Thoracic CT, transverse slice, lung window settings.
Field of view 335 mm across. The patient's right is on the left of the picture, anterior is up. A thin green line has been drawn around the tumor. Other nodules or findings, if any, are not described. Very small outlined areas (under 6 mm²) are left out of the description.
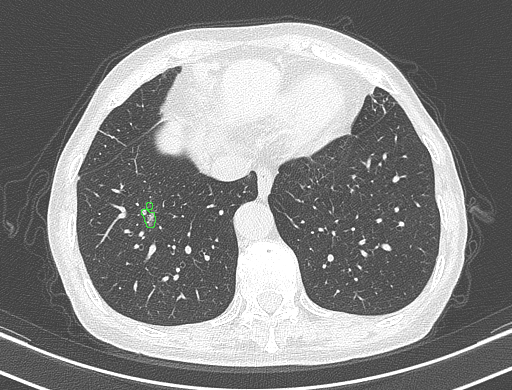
Description: Two separate areas of tumor are outlined on this slice. The tumor lies in the lower right lung, surrounded by aerated lung. Part 1 measures about 13 by 8 mm. Part 2 measures about 4 x 4 mm. The tumor is larger on the slices above.